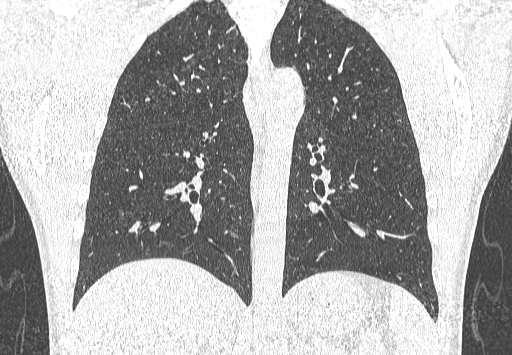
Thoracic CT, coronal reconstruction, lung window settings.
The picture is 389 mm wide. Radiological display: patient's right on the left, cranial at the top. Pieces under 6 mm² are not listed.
Nodule in the upper right lung, surrounded by aerated lung, about 20 x 9 mm in this plane. This plane passes near the tumor's edge.